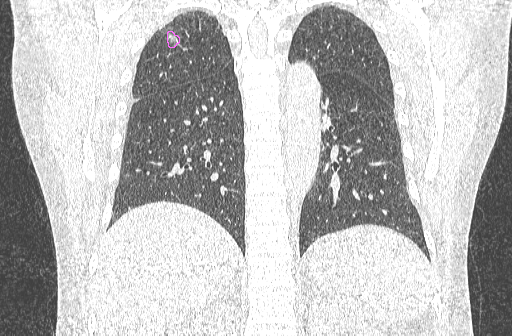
Chest CT, coronal reformatted image, lung window settings.
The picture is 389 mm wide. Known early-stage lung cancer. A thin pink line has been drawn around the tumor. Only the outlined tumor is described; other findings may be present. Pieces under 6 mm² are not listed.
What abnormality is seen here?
This plane shows a nodule in the upper right lung, surrounded by aerated lung, about 12 x 9 mm. This is the known early-stage lung cancer.